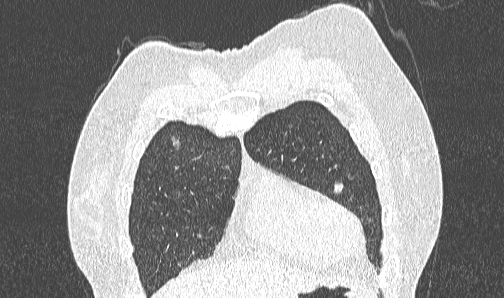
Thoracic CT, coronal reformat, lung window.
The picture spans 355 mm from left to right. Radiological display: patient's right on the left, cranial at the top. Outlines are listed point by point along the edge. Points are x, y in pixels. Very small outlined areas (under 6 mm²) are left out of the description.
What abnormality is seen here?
Nodule in the mid right lung, surrounded by aerated lung, about 11 by 8 mm in this plane. Suspicious for primary lung cancer.
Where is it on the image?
Outline: (172, 135) (176, 135) (179, 139) (180, 143) (179, 148) (172, 147) (171, 141).